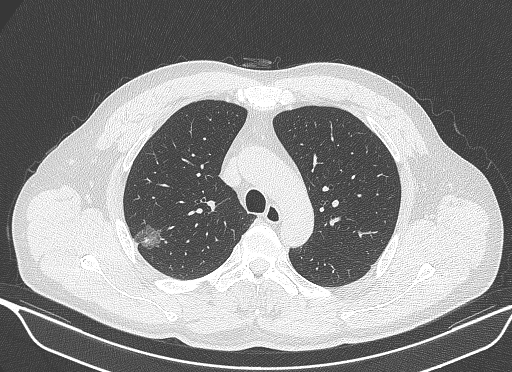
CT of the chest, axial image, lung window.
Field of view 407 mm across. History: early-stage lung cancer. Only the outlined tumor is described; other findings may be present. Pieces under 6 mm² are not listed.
This slice shows a nodule within the upper right lung, posteriorly, about 24 by 20 mm. In keeping with the known early-stage lung cancer.